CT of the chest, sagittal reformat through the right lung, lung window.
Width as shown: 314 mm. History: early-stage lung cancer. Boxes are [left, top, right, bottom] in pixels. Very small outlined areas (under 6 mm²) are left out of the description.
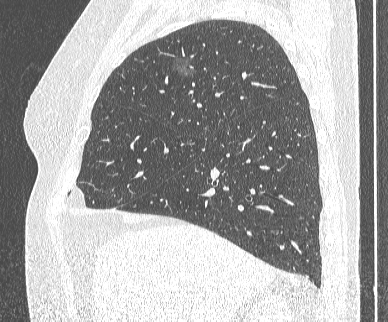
On this image: This plane shows a pure ground-glass nodule within the upper right lung, with aerated lung around it, about 2.2 x 1.8 cm. Position: [173, 54, 195, 76].
IMPRESSION: This is the known early-stage lung cancer.